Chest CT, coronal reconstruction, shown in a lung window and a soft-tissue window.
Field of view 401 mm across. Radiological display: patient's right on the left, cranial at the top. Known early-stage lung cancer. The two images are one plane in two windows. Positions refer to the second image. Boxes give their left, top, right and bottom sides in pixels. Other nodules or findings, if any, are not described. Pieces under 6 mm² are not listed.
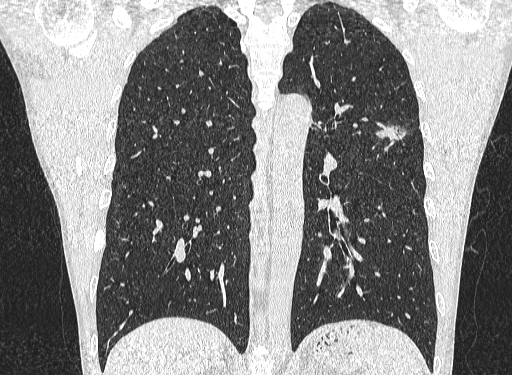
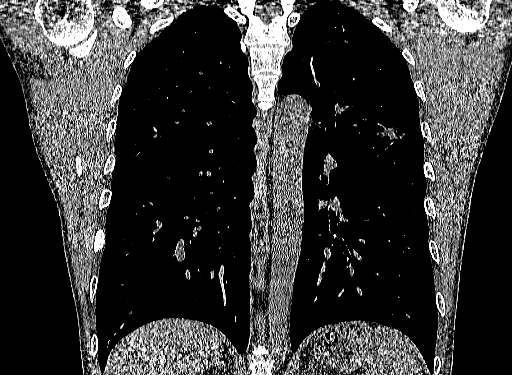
- Findings: This plane shows a nodule within the left lung, with aerated lung around it, about 21 by 16 mm.
- Position: left=381, top=125, right=406, bottom=143.
- Impression: In keeping with the known early-stage lung cancer.